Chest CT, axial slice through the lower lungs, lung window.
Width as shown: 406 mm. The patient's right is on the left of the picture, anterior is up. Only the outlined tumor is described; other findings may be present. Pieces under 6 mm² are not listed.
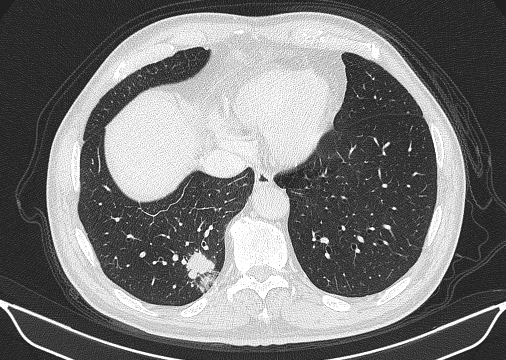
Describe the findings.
This slice shows a solid mass in the lower right lung, posteriorly, about 3.1 x 2.7 cm. Concerning for primary lung cancer.